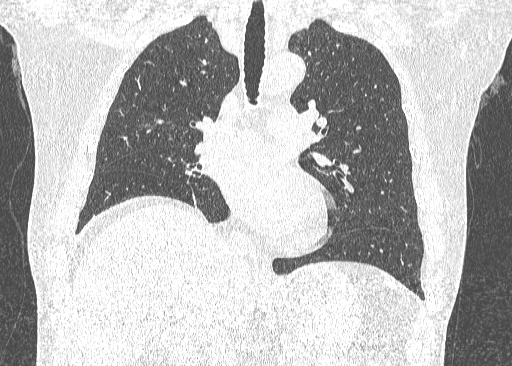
Thoracic CT, coronal reformatted image, lung window.
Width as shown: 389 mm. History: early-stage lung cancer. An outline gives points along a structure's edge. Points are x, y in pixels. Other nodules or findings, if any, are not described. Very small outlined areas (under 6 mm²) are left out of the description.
FINDINGS: A ground-glass nodule is seen in the mid right lung, surrounded by aerated lung; it measures about 11 by 8 mm here. Its edge follows (145, 121) (148, 124) (153, 125) (153, 131) (148, 131) (147, 127) (145, 129) (140, 128) (140, 126).
IMPRESSION: This is the known early-stage lung cancer.